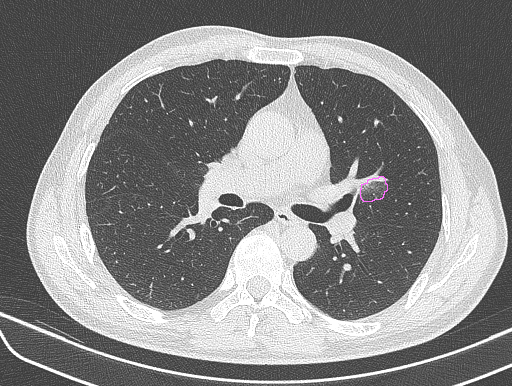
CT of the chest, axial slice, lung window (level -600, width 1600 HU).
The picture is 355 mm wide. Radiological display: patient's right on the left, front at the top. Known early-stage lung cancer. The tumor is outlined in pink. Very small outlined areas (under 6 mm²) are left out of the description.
{"findings": "Pure ground-glass nodule in the mid left lung, about 21 by 16 mm in this plane.", "impression": "In keeping with the known early-stage lung cancer."}